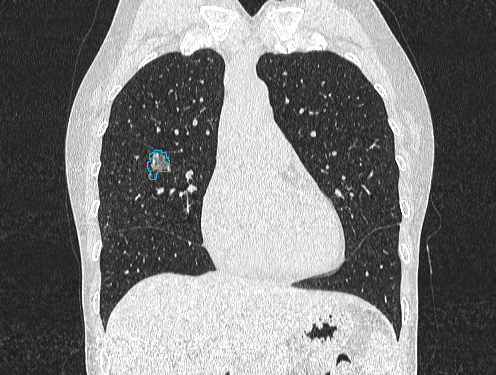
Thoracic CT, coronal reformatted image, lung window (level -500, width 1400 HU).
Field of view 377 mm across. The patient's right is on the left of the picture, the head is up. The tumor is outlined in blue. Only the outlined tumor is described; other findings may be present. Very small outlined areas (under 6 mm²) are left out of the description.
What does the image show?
There is a lesion in the mid right lung, surrounded by aerated lung, measuring about 2.2 x 1.7 cm on this plane. Concerning for primary lung cancer.